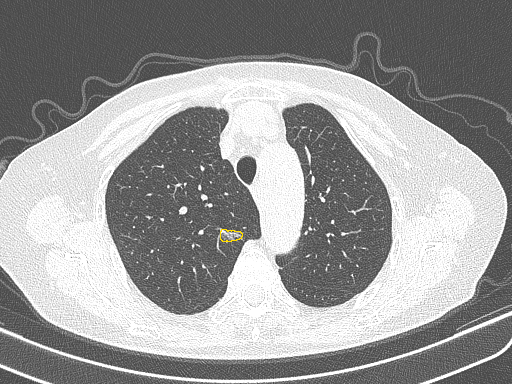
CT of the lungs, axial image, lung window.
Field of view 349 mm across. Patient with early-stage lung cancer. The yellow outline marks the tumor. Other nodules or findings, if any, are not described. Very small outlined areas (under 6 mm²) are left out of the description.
On this image: A nodule is seen within the upper right lung; it measures about 15 by 8 mm here.
Impression: In keeping with the known early-stage lung cancer.